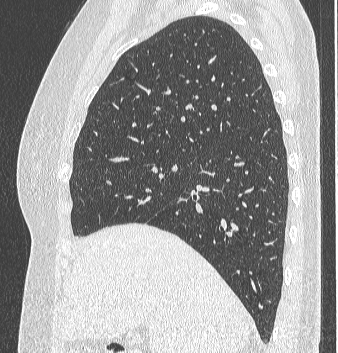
CT of the chest, sagittal reformatted image of the right lung, lung window.
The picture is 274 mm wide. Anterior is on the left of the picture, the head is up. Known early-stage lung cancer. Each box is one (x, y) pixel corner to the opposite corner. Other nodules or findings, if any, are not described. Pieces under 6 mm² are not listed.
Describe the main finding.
This plane shows a nodule in the right lung, surrounded by aerated lung, about 6 x 5 mm. Only the margin of the tumor lies in this plane.
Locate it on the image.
Location on the image: (191, 191) to (197, 196).